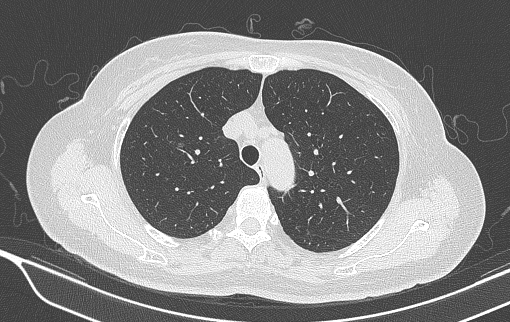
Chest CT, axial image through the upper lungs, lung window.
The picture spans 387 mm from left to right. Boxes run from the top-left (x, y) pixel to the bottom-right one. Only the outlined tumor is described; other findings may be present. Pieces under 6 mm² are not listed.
- Findings: Nodule within the upper right lung, with aerated lung around it, about 13 x 7 mm in this plane. This slice lies near the upper end of the tumor.
- Position: (169, 138) to (185, 147).